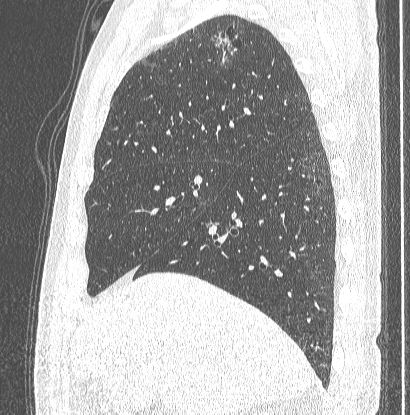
CT of the chest, sagittal reconstruction through the right lung, lung window settings.
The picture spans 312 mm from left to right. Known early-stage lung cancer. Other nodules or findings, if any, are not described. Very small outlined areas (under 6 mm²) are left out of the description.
- Findings: This plane shows a nodule within the upper right lung, with aerated lung around it, about 2.6 x 1.6 cm.
- Impression: This is the known early-stage lung cancer.